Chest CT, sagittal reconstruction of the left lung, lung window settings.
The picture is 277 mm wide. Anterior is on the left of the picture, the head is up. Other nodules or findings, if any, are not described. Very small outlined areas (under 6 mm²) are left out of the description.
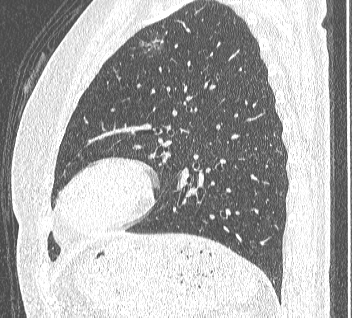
There is a nodule within the upper left lung, with aerated lung around it, toward the front, measuring about 21 by 16 mm on this plane. Primary lung cancer should be considered.